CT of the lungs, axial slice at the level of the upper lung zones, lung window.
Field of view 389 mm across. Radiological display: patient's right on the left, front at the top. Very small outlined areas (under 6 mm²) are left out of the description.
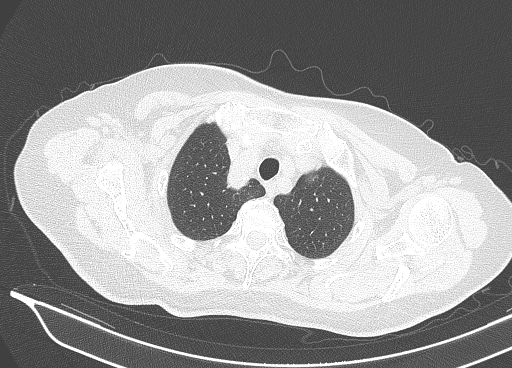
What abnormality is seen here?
A ground-glass nodule is seen in the upper left lung; it measures about 1.5 x 1.0 cm here. Primary lung cancer should be considered.